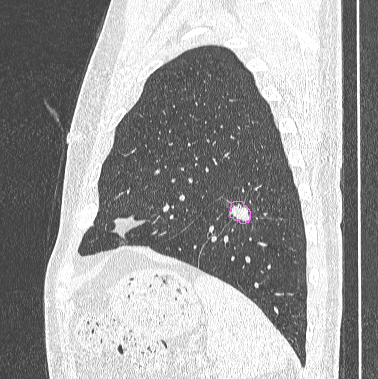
Chest CT, sagittal reconstruction of the left lung, lung window settings.
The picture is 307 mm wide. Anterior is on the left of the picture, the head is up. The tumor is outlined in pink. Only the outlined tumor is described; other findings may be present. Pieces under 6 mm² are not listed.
There is a solid nodule in the left lung, surrounded by aerated lung, measuring about 20 x 14 mm on this plane. Primary lung cancer should be considered.